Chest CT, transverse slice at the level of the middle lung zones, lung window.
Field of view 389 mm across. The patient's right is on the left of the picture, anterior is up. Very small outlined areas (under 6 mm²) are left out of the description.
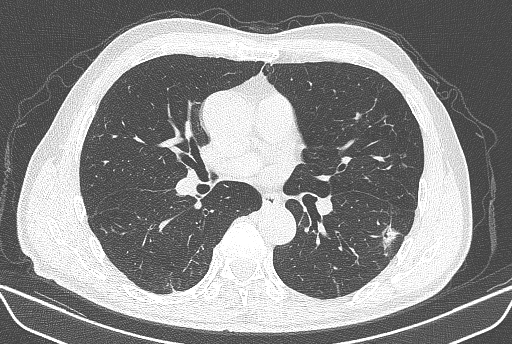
Findings: There is a nodule within the mid left lung, with aerated lung around it, posteriorly, measuring about 25 x 14 mm on this slice.
IMPRESSION: Suspicious for primary lung cancer.